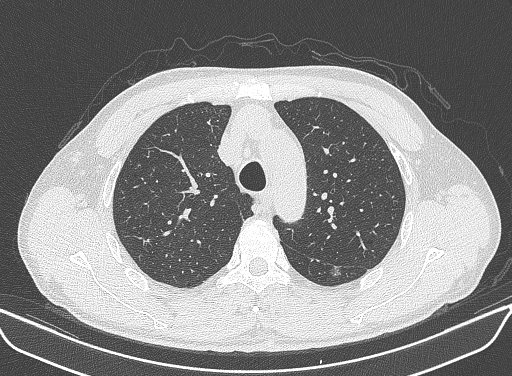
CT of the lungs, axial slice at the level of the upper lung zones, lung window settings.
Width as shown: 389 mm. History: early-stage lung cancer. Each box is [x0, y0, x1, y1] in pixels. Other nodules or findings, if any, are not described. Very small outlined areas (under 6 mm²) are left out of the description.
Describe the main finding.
A nodule is seen within the upper left lung, with aerated lung around it, toward the back; it measures about 11 x 8 mm here. This slice lies near the upper end of the tumor.
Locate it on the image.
Position: [330, 265, 341, 276].